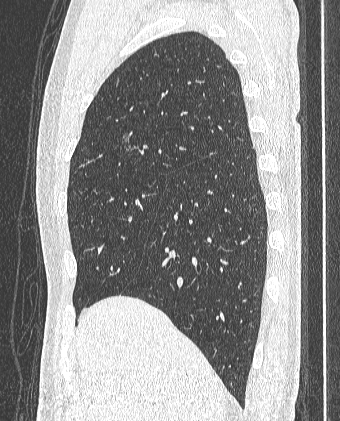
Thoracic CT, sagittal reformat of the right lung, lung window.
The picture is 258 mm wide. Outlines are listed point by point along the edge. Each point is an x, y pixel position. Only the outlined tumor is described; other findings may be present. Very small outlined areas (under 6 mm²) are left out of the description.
- Findings: A nodule is seen within the mid right lung, with aerated lung around it; it measures about 20 x 9 mm here.
- Position: (125, 133) (130, 133) (130, 138) (132, 142) (133, 143) (135, 142) (138, 146) (137, 154) (131, 153) (131, 150) (133, 148) (132, 144) (131, 147) (129, 148) (127, 143) (121, 139) (122, 134).
- Impression: Suspicious for primary lung cancer.